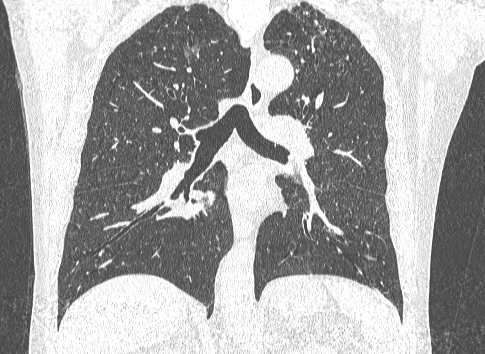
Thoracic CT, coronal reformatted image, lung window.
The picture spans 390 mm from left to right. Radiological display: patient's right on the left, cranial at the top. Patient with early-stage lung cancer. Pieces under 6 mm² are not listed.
There is a ground-glass nodule within the upper right lung, with aerated lung around it, measuring about 1.6 x 1.5 cm on this plane. In keeping with the known early-stage lung cancer.